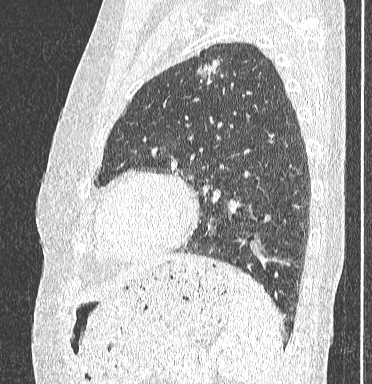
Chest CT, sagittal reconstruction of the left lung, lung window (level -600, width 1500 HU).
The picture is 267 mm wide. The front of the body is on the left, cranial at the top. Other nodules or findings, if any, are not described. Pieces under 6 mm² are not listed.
Findings: There is a nodule within the upper left lung, with aerated lung around it, measuring about 1.9 x 1.4 cm on this plane.
IMPRESSION: Primary lung cancer should be considered.